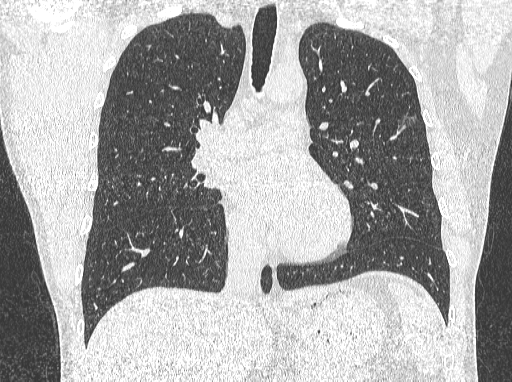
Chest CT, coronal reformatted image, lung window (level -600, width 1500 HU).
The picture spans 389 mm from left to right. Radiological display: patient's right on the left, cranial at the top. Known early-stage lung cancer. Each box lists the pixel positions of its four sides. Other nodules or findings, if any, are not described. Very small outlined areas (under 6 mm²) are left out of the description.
There is a nodule within the left lung, with aerated lung around it, measuring about 1.9 x 1.2 cm on this plane. Location on the image: left=399, top=112, right=416, bottom=132. In keeping with the known early-stage lung cancer.